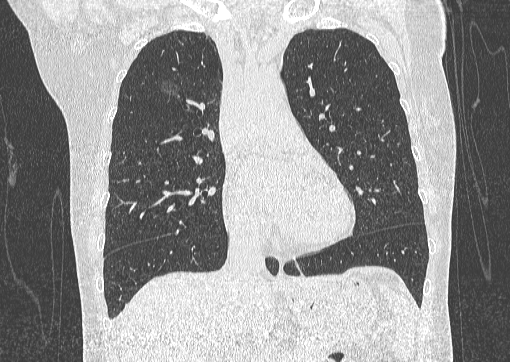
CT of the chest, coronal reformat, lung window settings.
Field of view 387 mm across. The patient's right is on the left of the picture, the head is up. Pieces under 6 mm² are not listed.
{"findings": "A nodule is seen within the upper right lung, with aerated lung around it; it measures about 19 by 16 mm here.", "impression": "Primary lung cancer should be considered."}